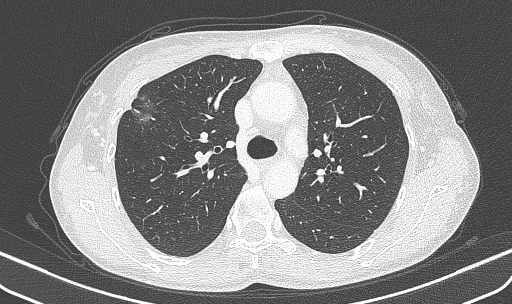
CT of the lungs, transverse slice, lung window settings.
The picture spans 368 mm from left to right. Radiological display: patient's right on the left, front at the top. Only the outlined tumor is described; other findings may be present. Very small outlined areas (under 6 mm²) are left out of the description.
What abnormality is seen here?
Nodule in the right lung, surrounded by aerated lung, anteriorly, about 18 by 16 mm in this plane. Concerning for primary lung cancer.